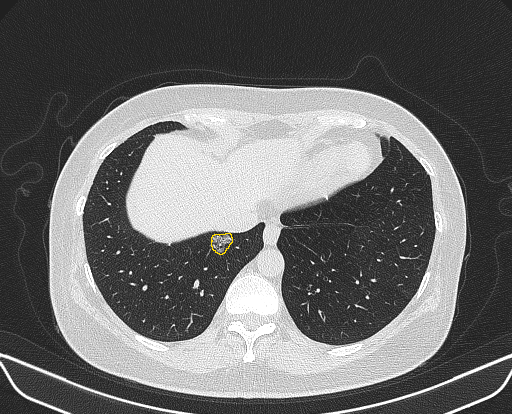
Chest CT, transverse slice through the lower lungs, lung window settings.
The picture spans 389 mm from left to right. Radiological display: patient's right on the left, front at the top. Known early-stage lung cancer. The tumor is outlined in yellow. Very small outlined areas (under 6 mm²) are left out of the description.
{"findings": "This slice shows a nodule in the lower right lung, about 1.7 x 1.5 cm.", "impression": "This is the known early-stage lung cancer."}